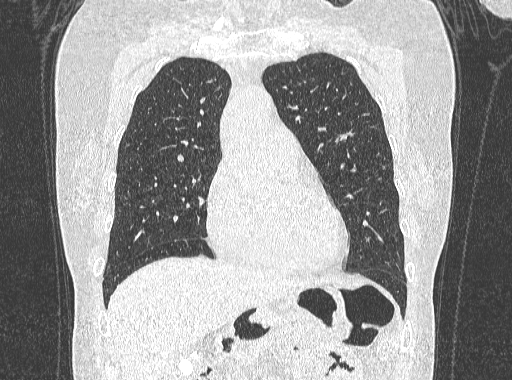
Chest CT, coronal reconstruction, lung window (level -600, width 1500 HU).
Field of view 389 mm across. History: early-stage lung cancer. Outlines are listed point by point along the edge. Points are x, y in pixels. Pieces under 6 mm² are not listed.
FINDINGS: Nodule within the mid left lung, with aerated lung around it, about 17 by 10 mm in this plane. Its edge follows 346,129 351,129 351,131 354,133 354,136 352,137 352,139 347,140 344,144 335,144 336,136 339,136 342,132 345,132.
IMPRESSION: In keeping with the known early-stage lung cancer.